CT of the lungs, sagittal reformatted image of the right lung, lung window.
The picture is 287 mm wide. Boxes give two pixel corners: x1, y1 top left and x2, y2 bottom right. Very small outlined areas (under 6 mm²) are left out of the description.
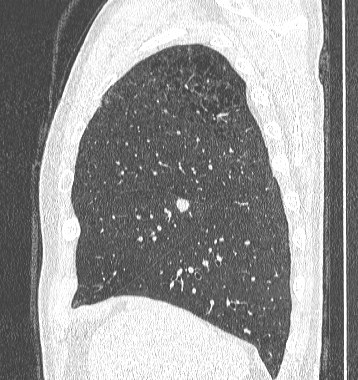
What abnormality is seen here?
A solid nodule is seen in the right lung, surrounded by aerated lung; it measures about 1.4 x 1.2 cm here. Concerning for primary lung cancer.
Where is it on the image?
Location on the image: x1=175 y1=198 x2=189 y2=213.